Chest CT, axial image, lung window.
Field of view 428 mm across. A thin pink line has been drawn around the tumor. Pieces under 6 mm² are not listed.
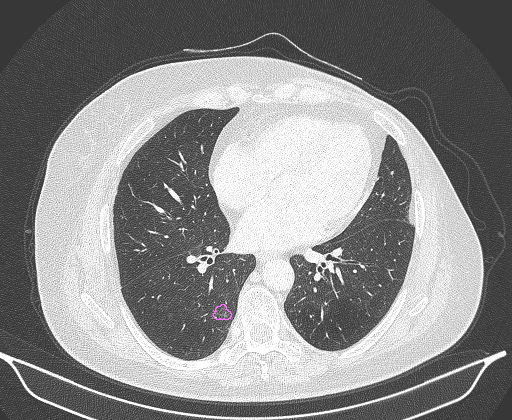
Nodule in the right lung, posteriorly, about 14 x 12 mm in this plane. The tumor is larger on the slices below.